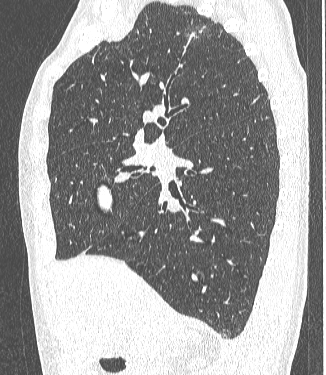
Thoracic CT, sagittal reformat of the right lung, lung window.
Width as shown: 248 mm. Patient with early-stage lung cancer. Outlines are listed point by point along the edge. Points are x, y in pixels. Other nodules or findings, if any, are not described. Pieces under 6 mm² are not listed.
On this image: This plane shows a nodule in the upper right lung, toward the back, about 15 by 13 mm. Its edge follows 190,25 195,25 196,28 204,28 205,32 201,37 195,37 192,41 190,41 186,32 186,29 189,28.
IMPRESSION: In keeping with the known early-stage lung cancer.